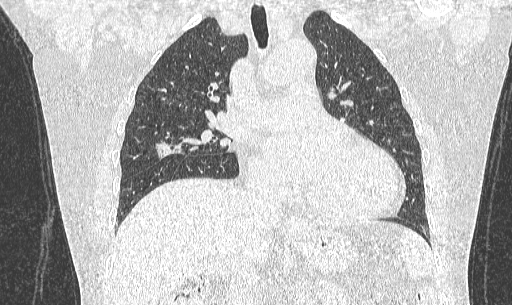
Chest CT, coronal reformat, lung window settings.
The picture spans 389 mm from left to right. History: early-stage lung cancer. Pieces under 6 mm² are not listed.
A nodule is seen within the right lung, with aerated lung around it; it measures about 2.6 x 1.8 cm here. In keeping with the known early-stage lung cancer.